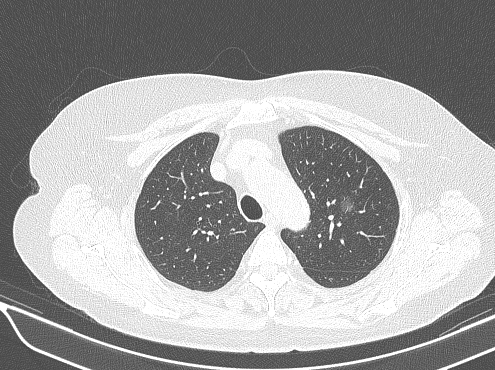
Thoracic CT, transverse slice at the level of the upper lung zones, lung window settings.
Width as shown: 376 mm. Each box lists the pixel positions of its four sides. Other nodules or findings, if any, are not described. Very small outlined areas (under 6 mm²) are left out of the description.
Findings: There is a nodule within the upper left lung, with aerated lung around it, measuring about 1.3 x 1.2 cm on this slice. Its bounding box is left=339, top=197, right=355, bottom=212.
Impression: Suspicious for primary lung cancer.